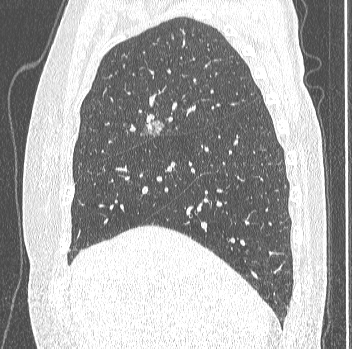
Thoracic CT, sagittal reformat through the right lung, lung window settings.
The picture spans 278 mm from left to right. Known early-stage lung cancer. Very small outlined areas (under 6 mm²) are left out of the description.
On this image: A nodule is seen in the mid right lung, surrounded by aerated lung; it measures about 2.2 x 1.7 cm here.
Summary: In keeping with the known early-stage lung cancer.